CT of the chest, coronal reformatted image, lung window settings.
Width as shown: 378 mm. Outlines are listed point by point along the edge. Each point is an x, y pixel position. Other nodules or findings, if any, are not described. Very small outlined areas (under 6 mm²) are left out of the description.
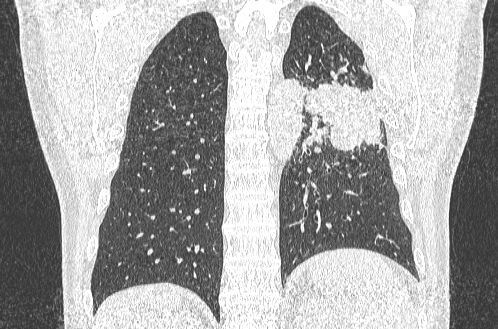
Two separate areas of tumor are outlined on this plane. The tumor lies in the mid left lung. Part 1 measures about 67 by 54 mm. Part 2 measures about 4 by 3 mm. Part 1. Its edge follows 324,80 329,84 340,83 345,88 365,88 381,109 379,141 375,144 361,142 345,153 338,153 332,142 322,140 319,125 314,117 307,114 303,99 314,88 320,87. Part 2. Its edge follows 316,134 318,134 318,137 316,137. Concerning for primary lung cancer.